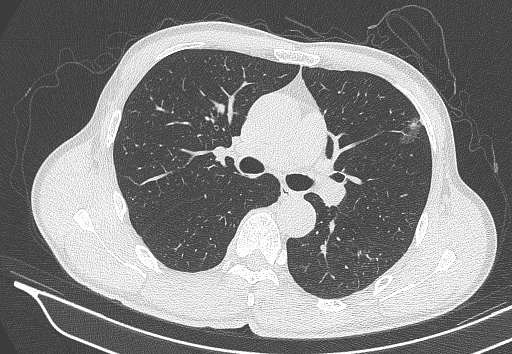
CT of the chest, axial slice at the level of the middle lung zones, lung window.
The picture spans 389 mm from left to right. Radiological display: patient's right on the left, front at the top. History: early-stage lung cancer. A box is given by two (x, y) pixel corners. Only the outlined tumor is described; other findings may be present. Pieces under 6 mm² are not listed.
This slice shows a nodule in the mid left lung, about 2.2 x 1.5 cm. Location on the image: (400, 118)-(422, 145). In keeping with the known early-stage lung cancer.